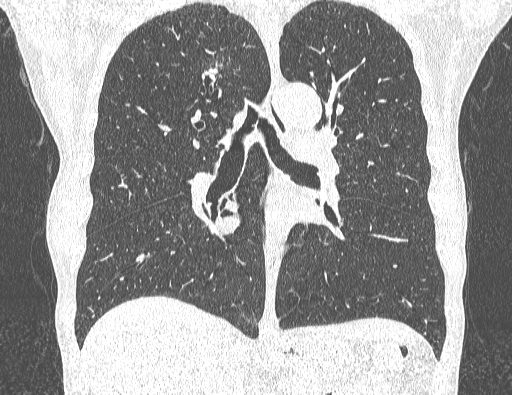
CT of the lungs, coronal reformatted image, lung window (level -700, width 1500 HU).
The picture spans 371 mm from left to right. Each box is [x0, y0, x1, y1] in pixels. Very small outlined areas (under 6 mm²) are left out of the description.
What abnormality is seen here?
The outlined tumor is cut in two separate parts on this plane. The tumor lies in the upper right lung. Part 1 measures about 16 x 8 mm. Part 2 measures about 5 x 4 mm. Only the margin of the tumor lies in this plane.
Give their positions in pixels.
Part 1. Position: [210, 63, 223, 82]. Part 2. Position: [205, 69, 208, 74].